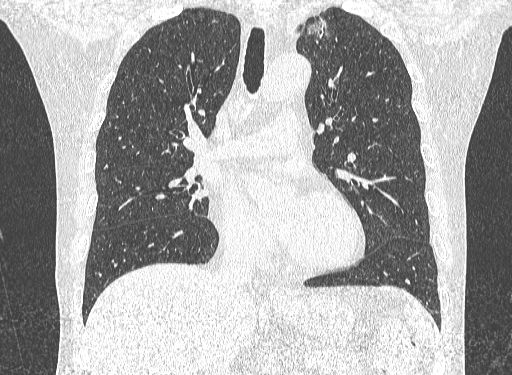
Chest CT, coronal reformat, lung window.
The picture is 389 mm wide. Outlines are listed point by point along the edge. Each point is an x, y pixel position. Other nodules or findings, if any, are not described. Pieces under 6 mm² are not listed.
A nodule is seen in the upper left lung, surrounded by aerated lung; it measures about 19 by 17 mm here. Its outline runs through 320,20 327,20 326,29 328,32 328,36 327,37 309,36 308,25 311,25 313,22 315,22 316,25 317,22 319,22. Suspicious for primary lung cancer.